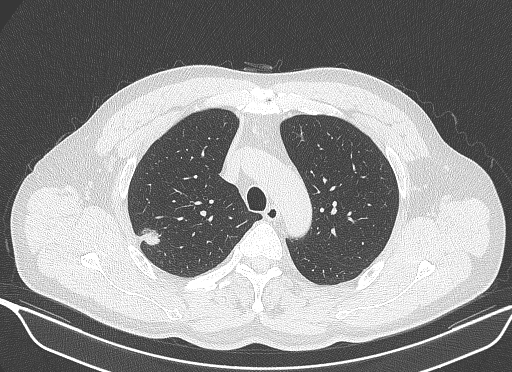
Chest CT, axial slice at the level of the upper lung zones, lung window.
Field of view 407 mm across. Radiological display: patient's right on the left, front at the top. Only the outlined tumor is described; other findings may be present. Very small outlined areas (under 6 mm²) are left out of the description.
Nodule within the upper right lung, with aerated lung around it, toward the back, about 17 by 15 mm in this plane. Concerning for primary lung cancer.